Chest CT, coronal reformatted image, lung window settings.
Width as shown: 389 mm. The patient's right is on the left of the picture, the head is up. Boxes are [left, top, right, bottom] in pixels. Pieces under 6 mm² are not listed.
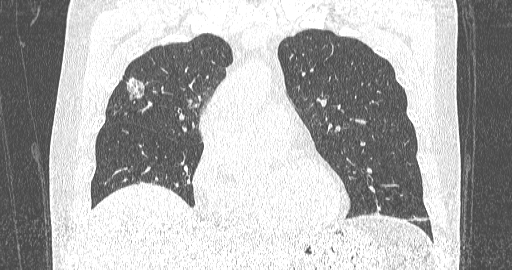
Description: There is a nodule in the right lung, surrounded by aerated lung, measuring about 2.2 x 1.5 cm on this plane. Its bounding box is [125, 76, 145, 103].
IMPRESSION: Suspicious for primary lung cancer.